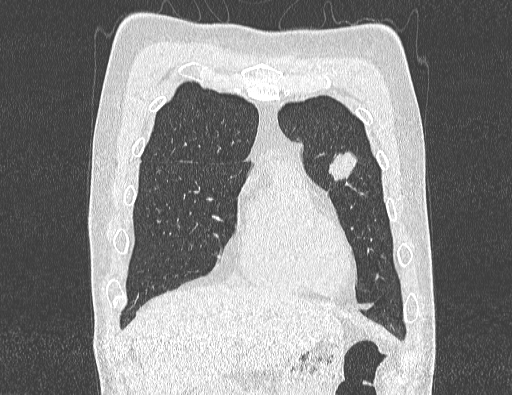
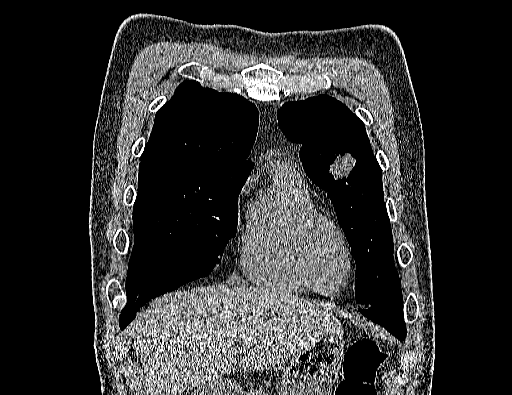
CT of the lungs, coronal reformat, shown in a lung window and a soft-tissue window.
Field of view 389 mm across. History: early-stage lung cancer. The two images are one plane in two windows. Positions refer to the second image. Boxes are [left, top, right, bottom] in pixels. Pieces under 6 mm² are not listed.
On this image: Solid nodule within the mid left lung, with aerated lung around it, about 27 x 23 mm in this plane. Position: [327, 151, 356, 181].
Impression: In keeping with the known early-stage lung cancer.